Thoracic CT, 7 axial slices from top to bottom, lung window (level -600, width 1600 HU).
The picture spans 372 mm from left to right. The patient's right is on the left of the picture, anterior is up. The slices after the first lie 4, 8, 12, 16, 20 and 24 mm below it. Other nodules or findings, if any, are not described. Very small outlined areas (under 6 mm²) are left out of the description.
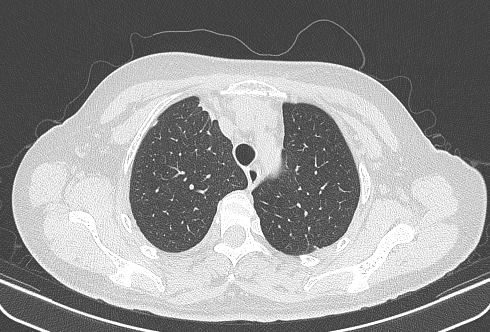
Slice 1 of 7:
This slice shows a solid nodule in the upper right lung, toward the front, about 2.2 x 1.2 cm.
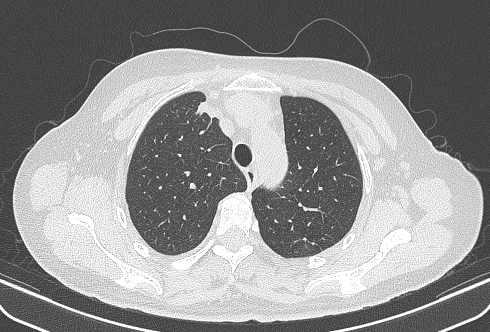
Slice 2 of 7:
There is a solid nodule within the upper right lung, toward the front, measuring about 18 by 16 mm on this slice.
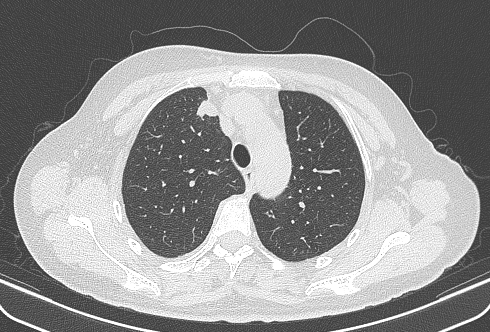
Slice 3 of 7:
At this level it is about 19 x 17 mm.
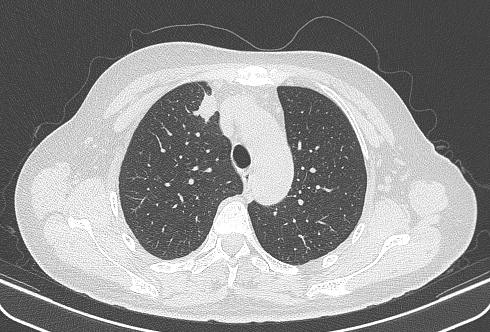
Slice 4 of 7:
At this level it is about 2.3 x 1.6 cm.
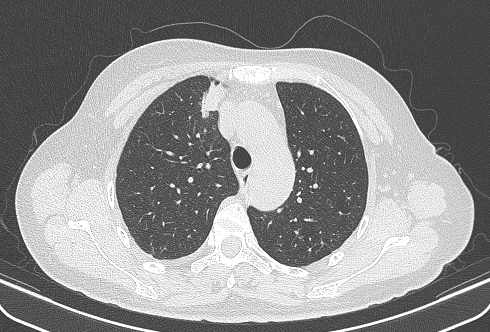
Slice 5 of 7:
At this level it is about 2.9 x 1.8 cm.
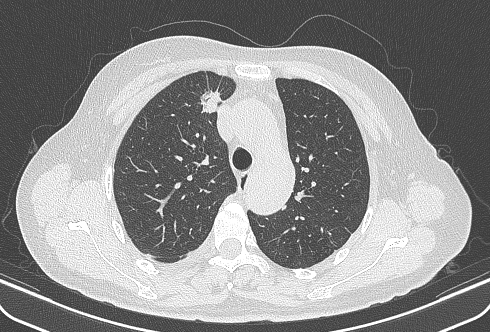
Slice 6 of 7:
At this level it is about 2.4 x 1.7 cm.
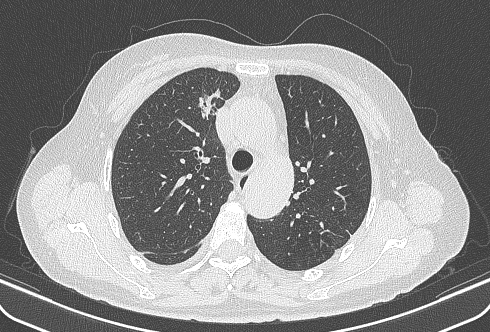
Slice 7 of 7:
The solid nodule measures about 2.4 x 1.8 cm here.
Conclusion: Solid nodule measuring 29 by 18 mm on its widest slice and 32 mm from top to bottom, volume about 6.9 mL. Concerning for primary lung cancer.